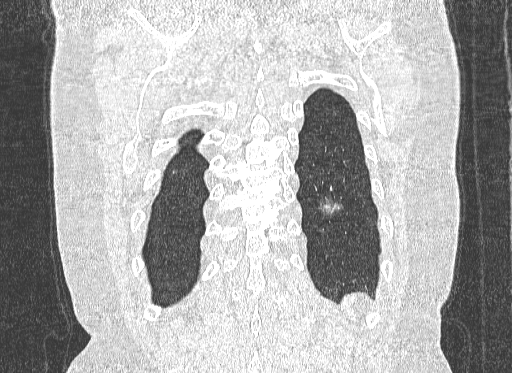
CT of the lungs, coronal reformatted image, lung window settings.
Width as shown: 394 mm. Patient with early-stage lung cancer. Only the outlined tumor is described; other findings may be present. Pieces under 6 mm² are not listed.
A nodule is seen in the lower left lung, surrounded by aerated lung; it measures about 20 x 19 mm here. This is the known early-stage lung cancer.